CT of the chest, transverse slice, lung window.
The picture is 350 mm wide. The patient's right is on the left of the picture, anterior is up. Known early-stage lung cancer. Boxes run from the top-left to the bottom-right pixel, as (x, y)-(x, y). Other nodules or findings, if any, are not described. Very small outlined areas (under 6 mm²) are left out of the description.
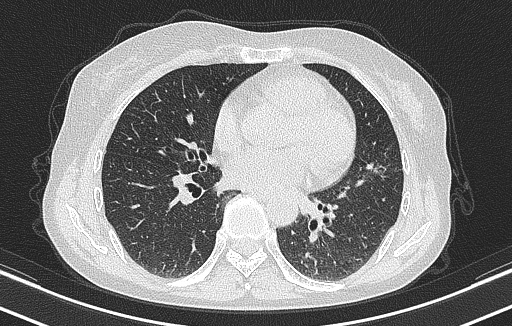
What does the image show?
Nodule within the lower left lung, with aerated lung around it, about 10 x 8 mm in this plane. This is the known early-stage lung cancer.
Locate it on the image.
Its bounding box is (366, 163)-(380, 173).